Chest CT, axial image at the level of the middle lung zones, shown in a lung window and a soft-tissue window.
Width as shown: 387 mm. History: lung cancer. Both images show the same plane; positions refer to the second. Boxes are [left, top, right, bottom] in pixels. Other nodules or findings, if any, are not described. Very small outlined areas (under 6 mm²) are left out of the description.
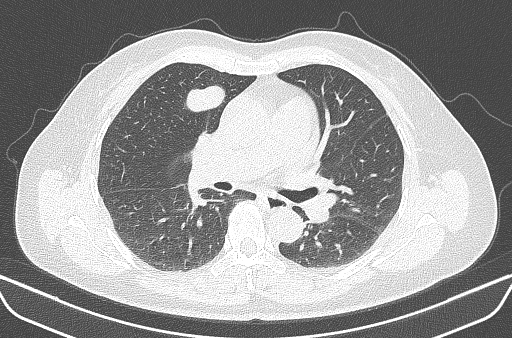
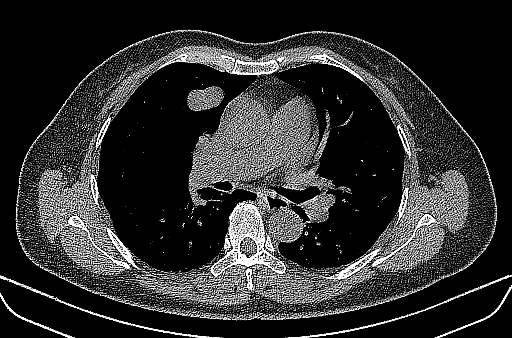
On this image: A mass is seen within the mid right lung, anteriorly; it measures about 3.1 x 1.9 cm here. The tumor is larger on the slices above. It has a median attenuation of about 35 HU. It lies within [186, 86, 224, 111].